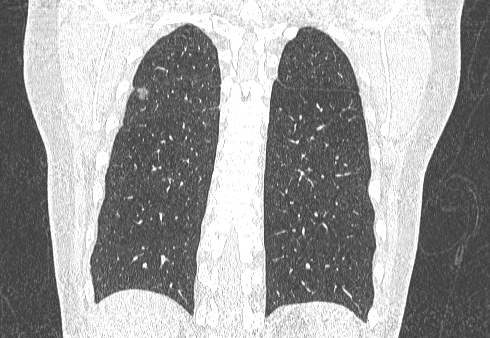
Chest CT, coronal reformat, lung window.
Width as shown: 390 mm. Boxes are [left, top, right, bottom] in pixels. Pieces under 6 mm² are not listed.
A nodule is seen in the right lung, surrounded by aerated lung; it measures about 15 x 12 mm here. It lies within [138, 86, 151, 101]. Primary lung cancer should be considered.